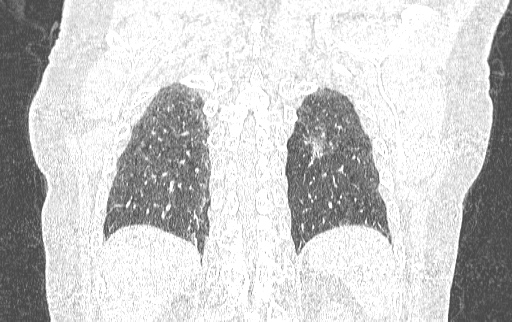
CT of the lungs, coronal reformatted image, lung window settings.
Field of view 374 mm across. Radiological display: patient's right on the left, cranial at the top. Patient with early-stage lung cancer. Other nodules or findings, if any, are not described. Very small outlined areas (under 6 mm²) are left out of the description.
There is a solid nodule within the left lung, with aerated lung around it, measuring about 16 x 14 mm on this plane. This is the known early-stage lung cancer.